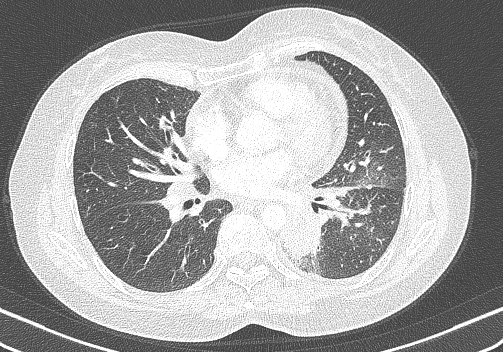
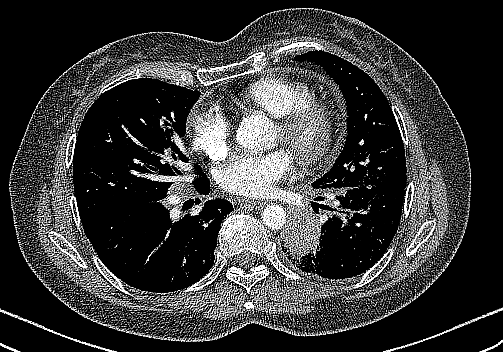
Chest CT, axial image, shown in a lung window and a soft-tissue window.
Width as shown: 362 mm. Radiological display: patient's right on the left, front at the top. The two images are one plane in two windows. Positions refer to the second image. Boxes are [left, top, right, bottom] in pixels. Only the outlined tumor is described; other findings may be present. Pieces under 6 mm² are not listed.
Findings: Solid mass within the left lung, posteriorly, about 39 by 30 mm in this plane. It has a median density of about 70 HU. It lies within [280, 207, 321, 258].
Impression: Primary lung cancer should be considered.